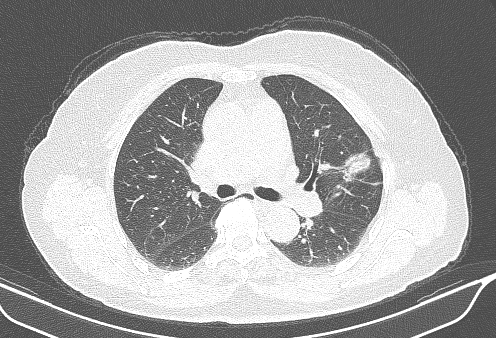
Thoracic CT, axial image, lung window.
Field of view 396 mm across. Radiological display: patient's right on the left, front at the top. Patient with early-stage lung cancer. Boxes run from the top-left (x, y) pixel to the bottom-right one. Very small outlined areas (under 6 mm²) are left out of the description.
FINDINGS: There is a solid lesion in the mid left lung, surrounded by aerated lung, measuring about 29 by 19 mm on this slice. It lies within (343, 151) to (369, 182).
Impression: In keeping with the known early-stage lung cancer.